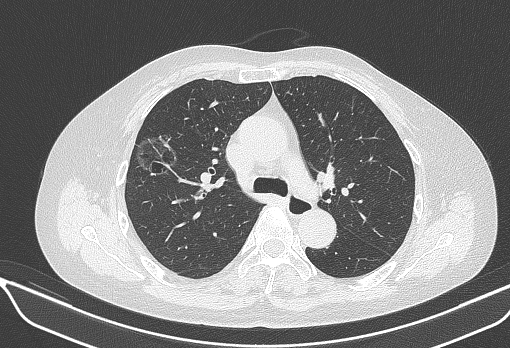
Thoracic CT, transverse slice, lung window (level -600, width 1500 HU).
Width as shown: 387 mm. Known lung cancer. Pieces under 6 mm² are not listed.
{"findings": "This slice shows a mass in the right lung, surrounded by aerated lung, about 35 by 31 mm.", "impression": "In keeping with the known lung cancer."}